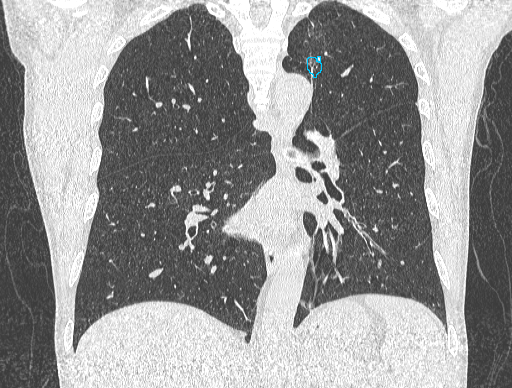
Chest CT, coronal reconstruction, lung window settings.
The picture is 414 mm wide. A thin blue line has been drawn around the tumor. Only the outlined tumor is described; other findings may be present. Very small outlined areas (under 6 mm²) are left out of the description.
Findings: This plane shows a lesion within the upper left lung, with aerated lung around it, about 1.6 x 1.1 cm. Only the margin of the tumor lies in this plane.